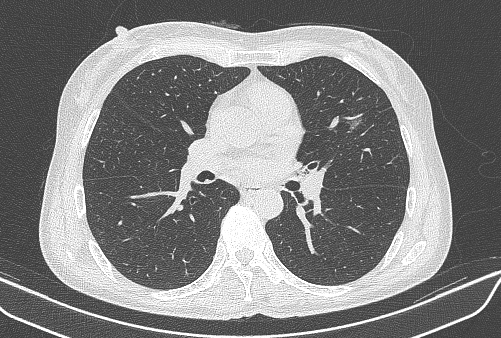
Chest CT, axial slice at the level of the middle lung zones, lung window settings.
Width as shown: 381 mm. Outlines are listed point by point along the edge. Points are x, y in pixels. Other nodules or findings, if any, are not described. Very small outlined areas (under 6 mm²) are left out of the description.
There is a lesion within the mid left lung, with aerated lung around it, anteriorly, measuring about 14 by 11 mm on this slice. This slice lies near the lower end of the tumor. Its edge follows (352, 115) (360, 115) (362, 120) (360, 123) (360, 126) (355, 131) (349, 126) (348, 123) (348, 120).